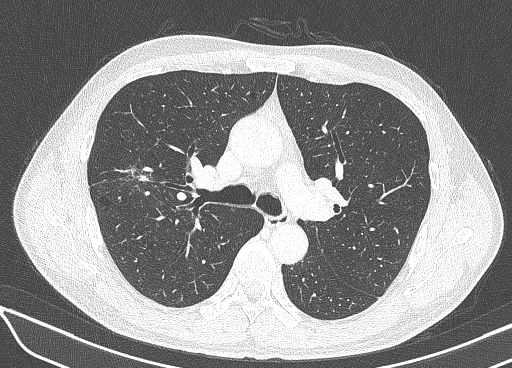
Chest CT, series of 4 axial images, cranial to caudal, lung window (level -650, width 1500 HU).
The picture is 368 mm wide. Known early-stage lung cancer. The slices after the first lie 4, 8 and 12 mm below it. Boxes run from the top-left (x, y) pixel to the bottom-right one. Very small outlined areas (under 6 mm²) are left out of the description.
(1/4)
This slice shows a nodule within the right lung, with aerated lung around it, about 19 x 14 mm. Location on the image: (125, 164) to (149, 184).
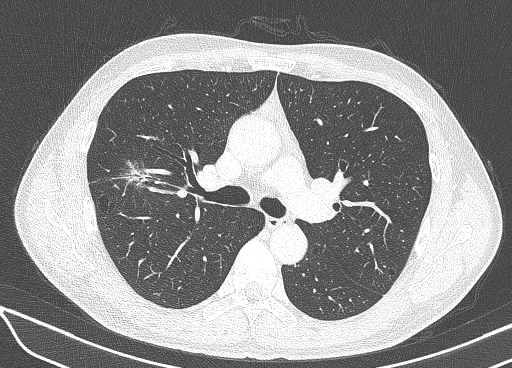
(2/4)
The nodule measures about 24 by 20 mm here. It lies within (121, 159) to (152, 189).
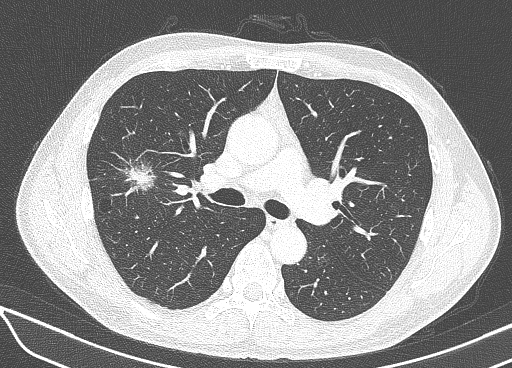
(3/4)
There is a nodule within the mid right lung, with aerated lung around it, measuring about 28 by 26 mm on this slice. Its bounding box is (123, 158) to (157, 193).
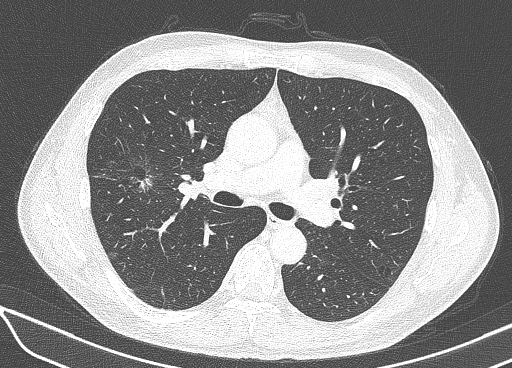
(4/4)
At this level it is about 24 x 17 mm. It lies within (127, 161) to (154, 190).
Impression: Nodule measuring 2.8 x 2.6 cm on its widest slice and 22 mm from top to bottom, volume about 5.5 mL. This is the known early-stage lung cancer.